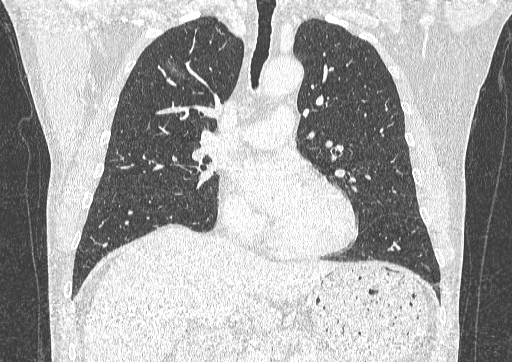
CT of the lungs, coronal reformatted image, lung window settings.
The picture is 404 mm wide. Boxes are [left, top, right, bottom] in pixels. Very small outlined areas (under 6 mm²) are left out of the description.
{"findings": "Nodule within the upper right lung, about 19 by 13 mm in this plane.", "position": "[167, 61, 185, 78].", "impression": "Concerning for primary lung cancer."}